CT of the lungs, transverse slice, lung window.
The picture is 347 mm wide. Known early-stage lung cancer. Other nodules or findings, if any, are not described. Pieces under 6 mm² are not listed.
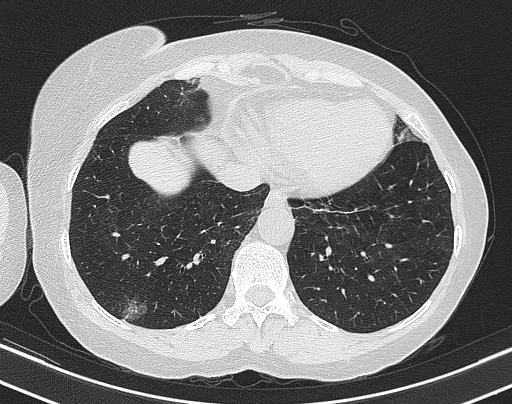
Description: This slice shows a ground-glass nodule within the lower right lung, toward the back, about 1.9 x 1.8 cm.
IMPRESSION: In keeping with the known early-stage lung cancer.